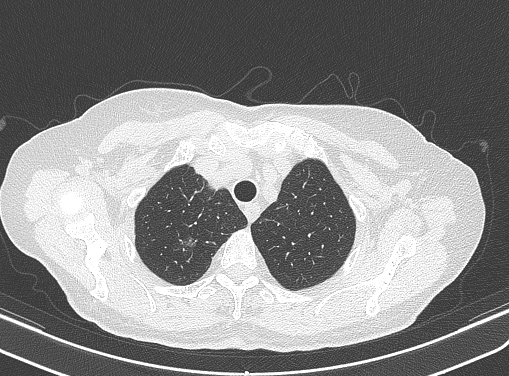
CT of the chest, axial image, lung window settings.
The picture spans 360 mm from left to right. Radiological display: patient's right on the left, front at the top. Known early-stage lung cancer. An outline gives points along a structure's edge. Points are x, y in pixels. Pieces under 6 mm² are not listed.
This slice shows a nodule in the upper right lung, surrounded by aerated lung, about 1.3 x 1.2 cm. Its edge follows 189,235 192,237 196,246 189,251 182,251 182,245 180,242 183,238. In keeping with the known early-stage lung cancer.